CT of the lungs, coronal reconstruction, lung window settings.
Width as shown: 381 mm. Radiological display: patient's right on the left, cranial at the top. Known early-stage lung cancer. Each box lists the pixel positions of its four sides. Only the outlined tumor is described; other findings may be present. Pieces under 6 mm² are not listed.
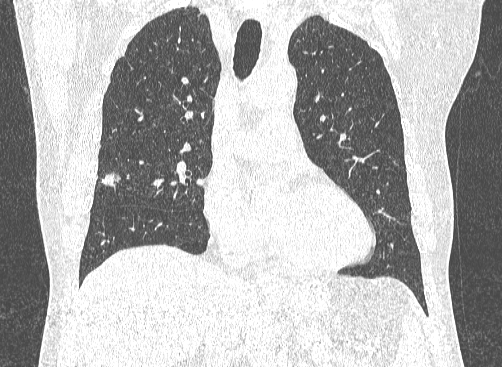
A nodule is seen within the mid right lung, with aerated lung around it; it measures about 15 by 14 mm here. Position: left=103, top=170, right=119, bottom=187. This is the known early-stage lung cancer.